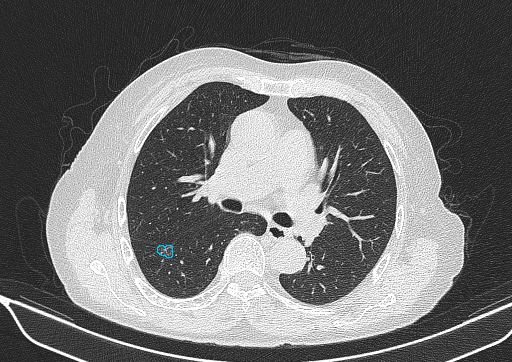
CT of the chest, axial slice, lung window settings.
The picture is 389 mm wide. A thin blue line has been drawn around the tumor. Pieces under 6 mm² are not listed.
Description: There is a nodule in the mid right lung, surrounded by aerated lung, posteriorly, measuring about 12 x 9 mm on this slice. The tumor is larger on the slices below.